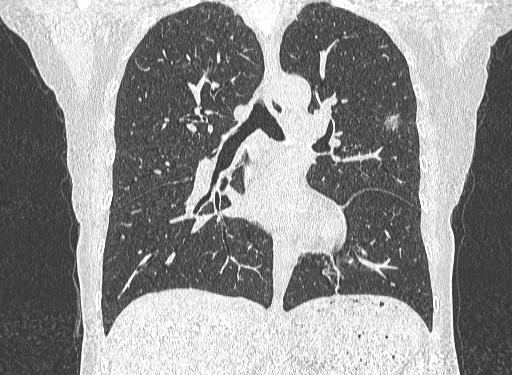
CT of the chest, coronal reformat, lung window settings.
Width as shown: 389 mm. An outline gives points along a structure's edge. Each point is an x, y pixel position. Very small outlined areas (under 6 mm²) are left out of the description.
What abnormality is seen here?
Nodule in the left lung, surrounded by aerated lung, about 18 by 14 mm in this plane. Concerning for primary lung cancer.
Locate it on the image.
Its outline runs through (388, 112) (391, 112) (393, 115) (394, 112) (399, 112) (399, 127) (394, 128) (393, 131) (387, 131) (386, 129) (386, 118).